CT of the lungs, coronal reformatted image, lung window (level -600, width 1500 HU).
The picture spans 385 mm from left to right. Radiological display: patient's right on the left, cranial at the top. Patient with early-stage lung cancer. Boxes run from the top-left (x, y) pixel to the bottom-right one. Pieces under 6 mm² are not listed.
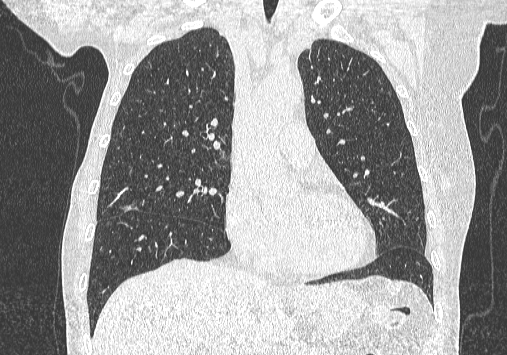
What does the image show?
This plane shows a nodule within the right lung, with aerated lung around it, about 11 by 10 mm. In keeping with the known early-stage lung cancer.
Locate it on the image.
Its bounding box is (125, 204) to (137, 212).